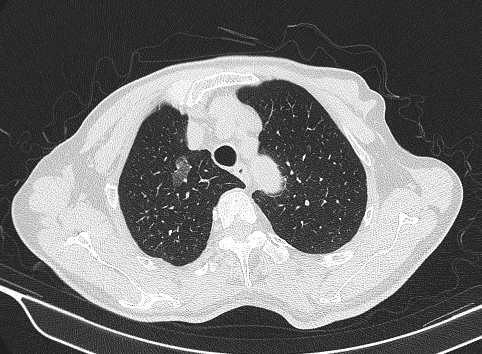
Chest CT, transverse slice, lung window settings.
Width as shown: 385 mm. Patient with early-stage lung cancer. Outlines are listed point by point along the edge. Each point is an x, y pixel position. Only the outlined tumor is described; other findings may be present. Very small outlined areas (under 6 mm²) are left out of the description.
On this image: This slice shows a nodule within the upper right lung, with aerated lung around it, about 2.7 x 2.0 cm. Its edge follows 182,155 185,156 187,159 191,167 190,169 191,172 185,176 187,177 187,181 185,182 181,181 179,185 174,186 170,179 170,176 172,173 169,168 169,164 172,163 175,159 177,159 178,157.
IMPRESSION: In keeping with the known early-stage lung cancer.